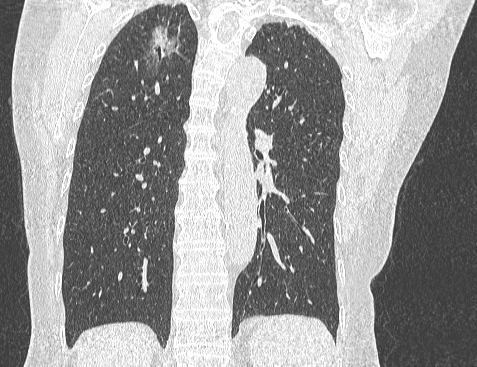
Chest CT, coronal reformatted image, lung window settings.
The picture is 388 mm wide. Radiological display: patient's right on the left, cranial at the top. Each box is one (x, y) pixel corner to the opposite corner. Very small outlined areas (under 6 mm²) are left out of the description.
A mass is seen within the upper right lung, with aerated lung around it; it measures about 4.2 x 2.7 cm here. Its bounding box is (144, 25) to (179, 74). Suspicious for primary lung cancer.